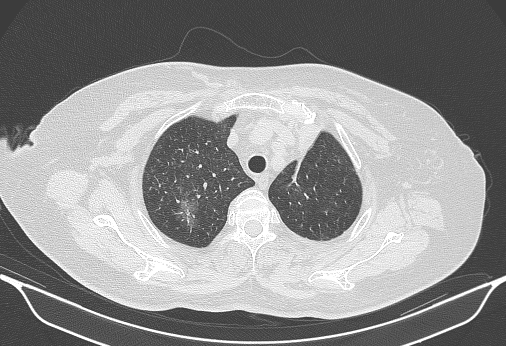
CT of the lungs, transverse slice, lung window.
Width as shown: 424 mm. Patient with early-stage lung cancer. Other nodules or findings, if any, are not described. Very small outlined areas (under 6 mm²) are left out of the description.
Description: A nodule is seen within the upper right lung, with aerated lung around it, toward the back; it measures about 2.7 x 2.2 cm here.
Impression: This is the known early-stage lung cancer.